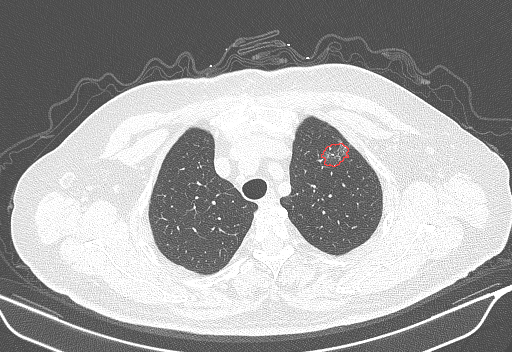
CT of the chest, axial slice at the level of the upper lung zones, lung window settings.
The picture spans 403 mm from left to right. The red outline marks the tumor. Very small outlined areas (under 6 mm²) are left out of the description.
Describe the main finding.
Nodule within the upper left lung, with aerated lung around it, anteriorly, about 21 x 16 mm in this plane. Primary lung cancer should be considered.